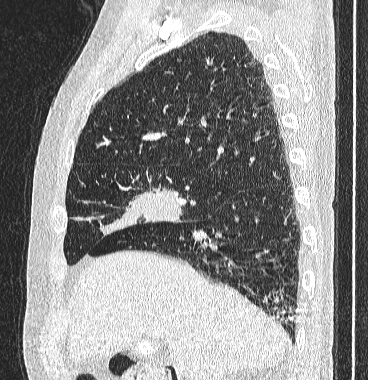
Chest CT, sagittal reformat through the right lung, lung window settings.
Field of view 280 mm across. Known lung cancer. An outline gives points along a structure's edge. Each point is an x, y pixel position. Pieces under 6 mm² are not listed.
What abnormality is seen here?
Solid mass within the right lung, with aerated lung around it, about 53 x 34 mm in this plane. In keeping with the known lung cancer.
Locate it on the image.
Outline: (149, 186) (155, 186) (161, 190) (167, 188) (171, 193) (178, 193) (180, 196) (179, 202) (181, 203) (181, 219) (179, 221) (157, 221) (155, 219) (145, 219) (144, 217) (142, 220) (136, 220) (130, 227) (119, 227) (117, 224) (119, 213) (138, 193) (146, 193).